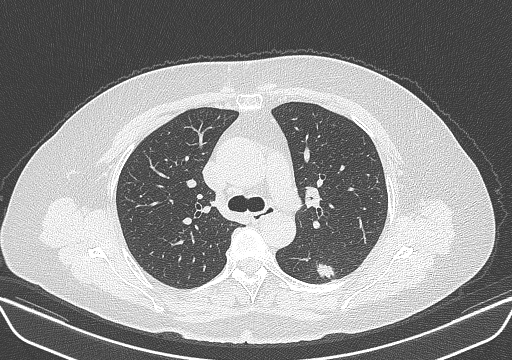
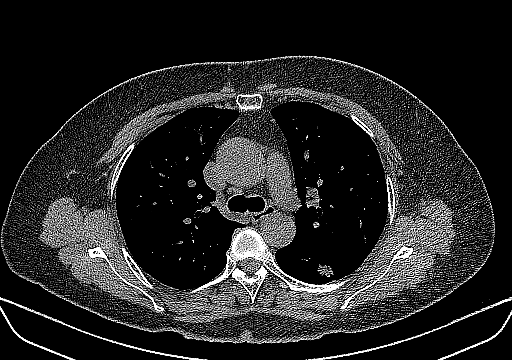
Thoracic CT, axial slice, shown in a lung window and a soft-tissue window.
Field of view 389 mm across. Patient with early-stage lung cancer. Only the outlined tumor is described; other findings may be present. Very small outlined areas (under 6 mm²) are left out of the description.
- Findings: Nodule in the upper left lung, surrounded by aerated lung, toward the back, about 1.6 x 1.4 cm in this plane.
- Impression: In keeping with the known early-stage lung cancer.